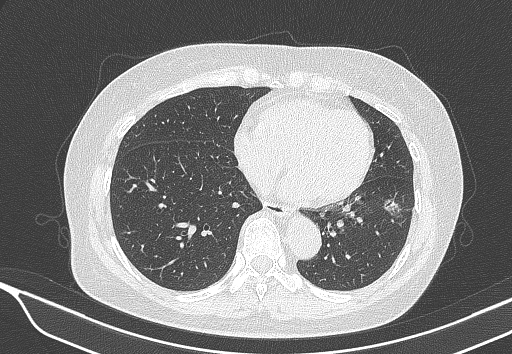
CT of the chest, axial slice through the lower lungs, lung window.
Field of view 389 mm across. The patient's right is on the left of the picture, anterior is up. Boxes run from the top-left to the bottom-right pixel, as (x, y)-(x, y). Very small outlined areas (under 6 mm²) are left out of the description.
There is a nodule in the lower left lung, surrounded by aerated lung, measuring about 16 x 13 mm on this slice. Its bounding box is (384, 199)-(401, 215). Concerning for primary lung cancer.